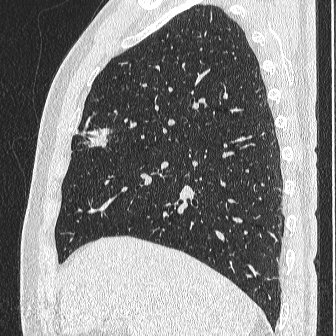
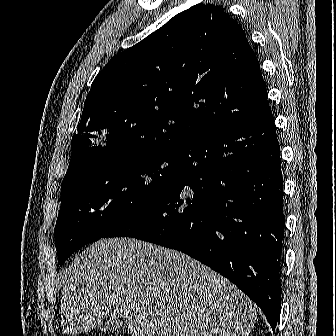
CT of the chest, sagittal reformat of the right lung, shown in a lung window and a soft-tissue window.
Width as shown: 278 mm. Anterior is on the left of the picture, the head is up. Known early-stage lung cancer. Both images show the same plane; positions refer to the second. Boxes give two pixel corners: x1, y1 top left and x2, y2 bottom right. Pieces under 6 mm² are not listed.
- Findings: A solid nodule is seen in the mid right lung, surrounded by aerated lung, anteriorly; it measures about 24 by 22 mm here.
- Position: Its bounding box is x1=86 y1=127 x2=113 y2=148.
- Impression: This is the known early-stage lung cancer.